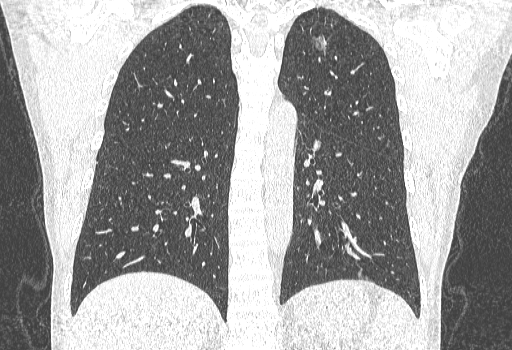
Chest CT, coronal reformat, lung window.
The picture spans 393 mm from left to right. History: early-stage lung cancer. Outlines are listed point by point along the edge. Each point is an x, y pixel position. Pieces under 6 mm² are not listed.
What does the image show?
Nodule in the upper left lung, surrounded by aerated lung, about 19 by 13 mm in this plane. This plane passes near the tumor's edge.
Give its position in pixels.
Its edge follows 310,35 324,35 325,39 327,40 327,51 318,51 317,44 316,43 314,45 310,41 309,39.